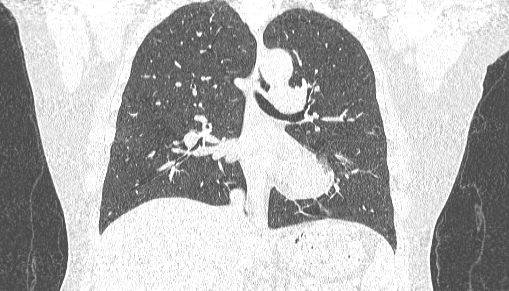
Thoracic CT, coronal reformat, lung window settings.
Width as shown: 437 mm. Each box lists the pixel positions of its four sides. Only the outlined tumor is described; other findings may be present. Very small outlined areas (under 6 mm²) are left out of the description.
Nodule in the mid right lung, surrounded by aerated lung, about 6 by 4 mm in this plane. Only the margin of the tumor lies in this plane. Its bounding box is left=124, top=135, right=127, bottom=141.